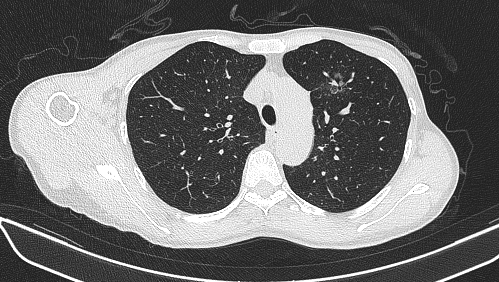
Chest CT, axial slice, lung window.
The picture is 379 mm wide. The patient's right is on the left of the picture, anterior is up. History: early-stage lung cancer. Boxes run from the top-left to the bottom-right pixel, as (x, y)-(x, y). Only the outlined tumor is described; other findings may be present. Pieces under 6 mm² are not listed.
Description: The outlined tumor is cut in two separate parts on this slice. The tumor lies within the left lung, with aerated lung around it, anteriorly. Part 1 measures about 12 by 8 mm. Part 2 measures about 5 by 5 mm. The tumor is larger on the slices above. Part 1. Position: (329, 71)-(339, 85). Part 2. It lies within (339, 79)-(344, 85).